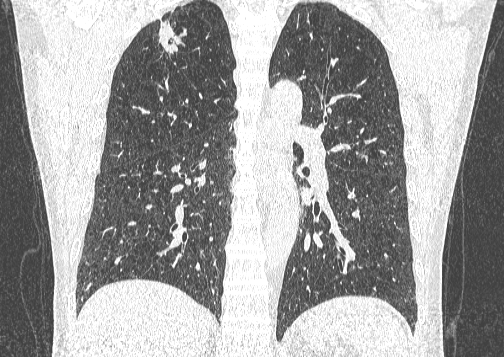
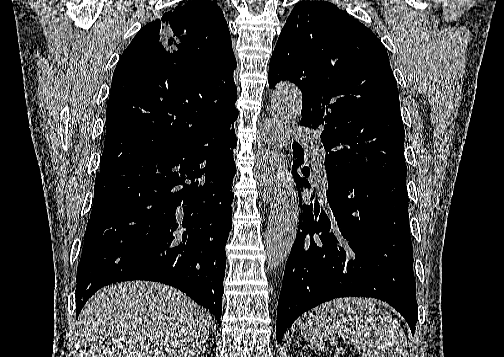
CT of the chest, coronal reformat, lung window, then mediastinal window.
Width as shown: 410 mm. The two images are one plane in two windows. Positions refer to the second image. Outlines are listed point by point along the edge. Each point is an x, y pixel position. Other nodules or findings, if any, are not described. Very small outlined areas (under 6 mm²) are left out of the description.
{"findings": "This plane shows a solid nodule in the upper right lung, surrounded by aerated lung, about 28 by 21 mm.", "position": "Its edge follows 162,22 165,22 165,24 167,26 171,26 173,30 176,30 178,32 182,33 181,45 178,47 178,51 176,53 166,52 165,49 162,47 162,44 159,42 158,33.", "impression": "Suspicious for primary lung cancer."}